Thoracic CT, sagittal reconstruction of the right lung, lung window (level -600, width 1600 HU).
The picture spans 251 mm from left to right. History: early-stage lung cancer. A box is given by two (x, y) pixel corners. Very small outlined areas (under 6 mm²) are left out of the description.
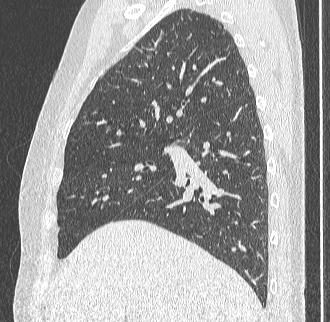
Description: The outlined tumor is cut in two separate parts on this plane. The tumor lies within the upper right lung, with aerated lung around it, anteriorly. Part 1 measures about 9 by 4 mm. Part 2 measures about 7 by 6 mm. This plane passes near the tumor's edge. Part 1. It lies within (146, 47)-(150, 58). Part 2. It lies within (137, 59)-(142, 66).